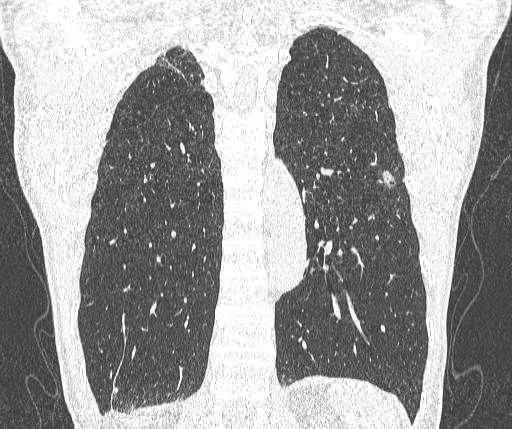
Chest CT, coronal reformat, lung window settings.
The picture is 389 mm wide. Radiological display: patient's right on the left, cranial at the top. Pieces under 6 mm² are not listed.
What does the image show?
A nodule is seen in the mid left lung, surrounded by aerated lung; it measures about 1.6 x 1.2 cm here. Concerning for primary lung cancer.